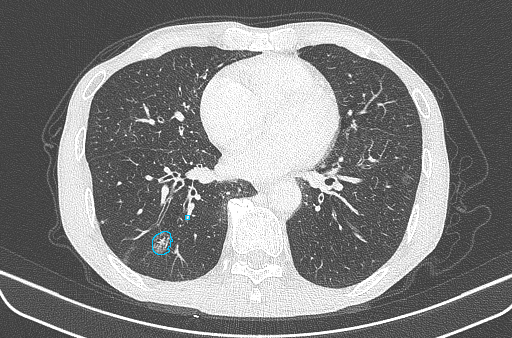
Chest CT, axial slice, lung window (level -600, width 1600 HU).
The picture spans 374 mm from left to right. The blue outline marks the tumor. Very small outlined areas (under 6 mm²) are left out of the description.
FINDINGS: There is a lesion within the lower right lung, with aerated lung around it, posteriorly, measuring about 17 by 14 mm on this slice.
Summary: Suspicious for primary lung cancer.